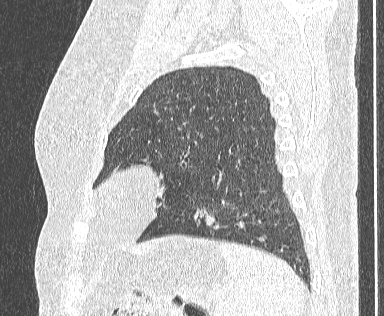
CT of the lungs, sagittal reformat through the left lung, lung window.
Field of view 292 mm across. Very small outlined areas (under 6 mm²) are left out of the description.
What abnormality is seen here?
Nodule in the lower left lung, surrounded by aerated lung, about 16 x 10 mm in this plane. Only the margin of the tumor lies in this plane.